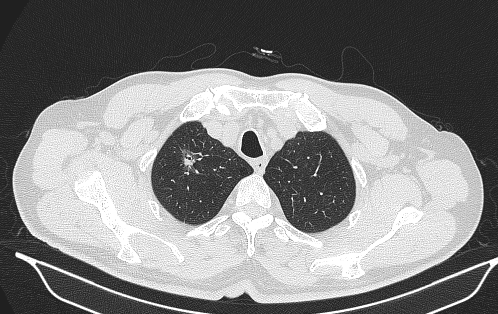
CT of the chest, axial slice, lung window settings.
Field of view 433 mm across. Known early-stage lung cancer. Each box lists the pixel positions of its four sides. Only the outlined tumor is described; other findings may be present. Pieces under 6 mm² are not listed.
There is a nodule within the upper right lung, with aerated lung around it, measuring about 2.0 x 1.4 cm on this slice. Position: left=181, top=148, right=196, bottom=169. This is the known early-stage lung cancer.